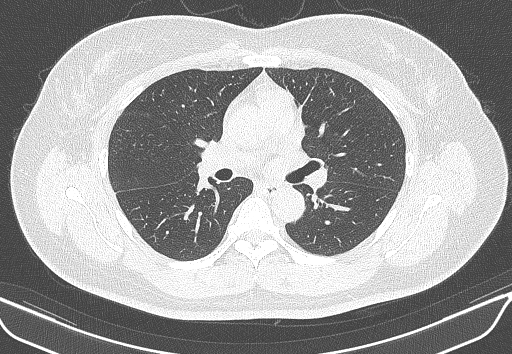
CT of the chest, transverse slice, lung window (level -650, width 1500 HU).
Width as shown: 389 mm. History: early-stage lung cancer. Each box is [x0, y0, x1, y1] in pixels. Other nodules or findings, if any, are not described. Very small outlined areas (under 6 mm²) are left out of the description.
Description: Nodule within the mid right lung, with aerated lung around it, toward the back, about 9 x 6 mm in this plane. This slice lies near the lower end of the tumor. Its bounding box is [187, 209, 198, 216].